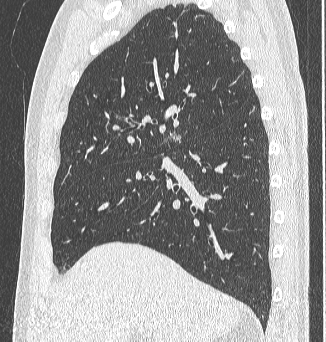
Chest CT, sagittal reconstruction through the right lung, lung window (level -600, width 1600 HU).
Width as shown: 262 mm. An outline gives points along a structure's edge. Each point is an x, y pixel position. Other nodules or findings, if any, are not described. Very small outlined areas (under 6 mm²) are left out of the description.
Description: This plane shows a nodule in the mid right lung, surrounded by aerated lung, about 20 by 14 mm. Its outline runs through 174,129 177,129 177,131 181,135 181,143 179,144 174,139 172,140 172,142 171,138 169,143 170,148 165,149 162,143 164,141 164,139 166,139 168,135 174,131.
IMPRESSION: Primary lung cancer should be considered.